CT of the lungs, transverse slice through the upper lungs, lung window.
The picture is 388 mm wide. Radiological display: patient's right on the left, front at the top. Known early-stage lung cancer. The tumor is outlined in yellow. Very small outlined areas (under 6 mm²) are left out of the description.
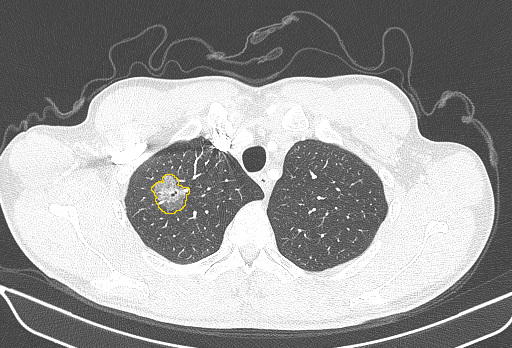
On this image: Lesion within the upper right lung, with aerated lung around it, about 29 by 28 mm in this plane.
IMPRESSION: In keeping with the known early-stage lung cancer.